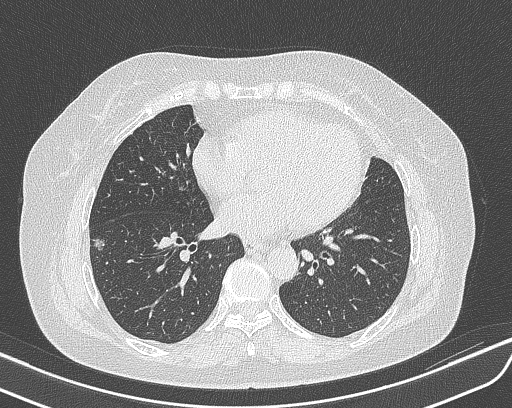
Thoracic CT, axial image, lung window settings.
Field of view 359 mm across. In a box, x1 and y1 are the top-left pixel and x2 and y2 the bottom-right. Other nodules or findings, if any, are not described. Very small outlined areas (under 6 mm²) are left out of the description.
On this image: There is a nodule in the right lung, surrounded by aerated lung, measuring about 11 x 10 mm on this slice. Its bounding box is x1=93 y1=238 x2=105 y2=252.
Conclusion: Primary lung cancer should be considered.